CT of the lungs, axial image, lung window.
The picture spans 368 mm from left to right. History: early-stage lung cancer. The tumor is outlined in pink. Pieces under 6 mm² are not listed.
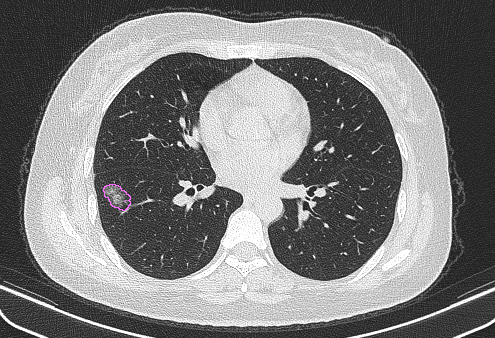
A nodule is seen within the mid right lung, with aerated lung around it; it measures about 22 by 14 mm here. This is the known early-stage lung cancer.